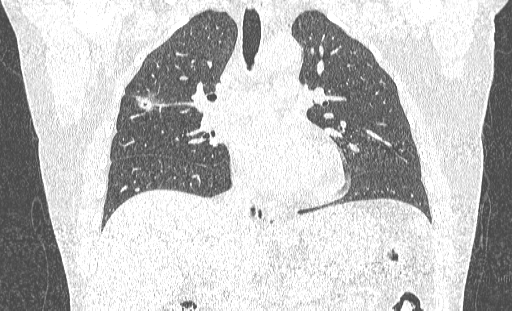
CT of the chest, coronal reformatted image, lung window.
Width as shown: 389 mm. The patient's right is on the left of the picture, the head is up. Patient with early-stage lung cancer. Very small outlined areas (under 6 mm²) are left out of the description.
Nodule in the mid right lung, surrounded by aerated lung, about 22 by 20 mm in this plane. This is the known early-stage lung cancer.